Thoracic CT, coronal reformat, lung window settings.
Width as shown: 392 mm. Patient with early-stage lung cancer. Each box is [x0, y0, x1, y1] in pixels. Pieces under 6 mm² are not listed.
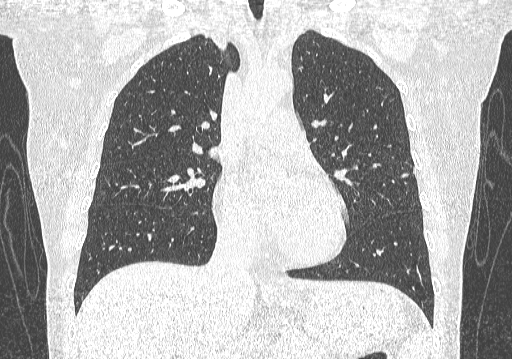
There is a nodule in the mid left lung, surrounded by aerated lung, measuring about 7 by 4 mm on this plane. Only the margin of the tumor lies in this plane. Location on the image: [402, 170, 406, 178].